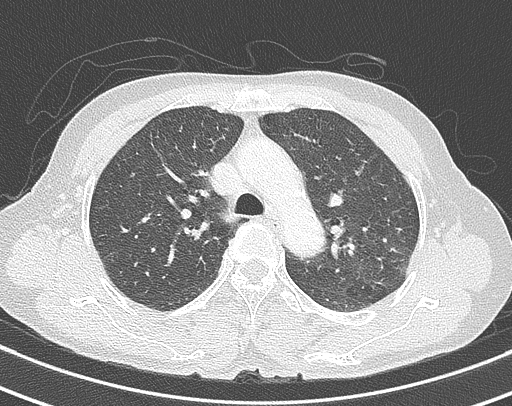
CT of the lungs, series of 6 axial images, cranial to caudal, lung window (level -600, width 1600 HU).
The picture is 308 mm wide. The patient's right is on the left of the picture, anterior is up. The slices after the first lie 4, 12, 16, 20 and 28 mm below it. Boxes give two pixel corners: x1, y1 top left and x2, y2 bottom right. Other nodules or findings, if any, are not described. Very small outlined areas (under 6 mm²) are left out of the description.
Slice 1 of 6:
There is a lesion in the upper left lung, surrounded by aerated lung, measuring about 13 x 8 mm on this slice. The tumor is larger on the slices below. Location on the image: x1=377 y1=237 x2=396 y2=249.
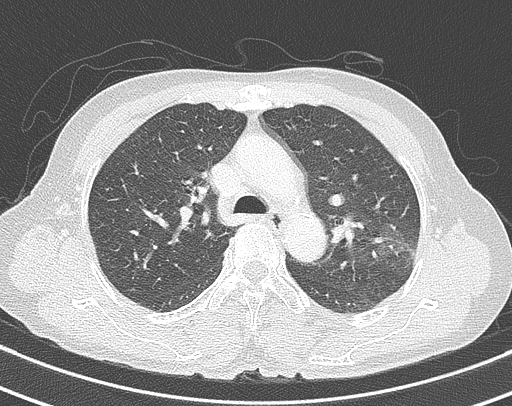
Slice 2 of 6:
It measures about 24 x 19 mm on this slice. It lies within x1=369 y1=228 x2=404 y2=259.
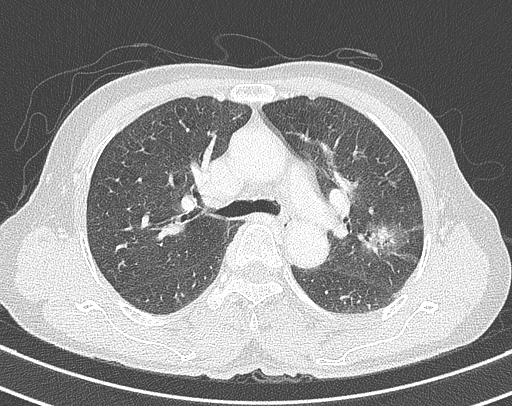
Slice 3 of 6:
A mass is seen within the left lung, with aerated lung around it; it measures about 30 by 22 mm here. Location on the image: x1=358 y1=221 x2=407 y2=256.
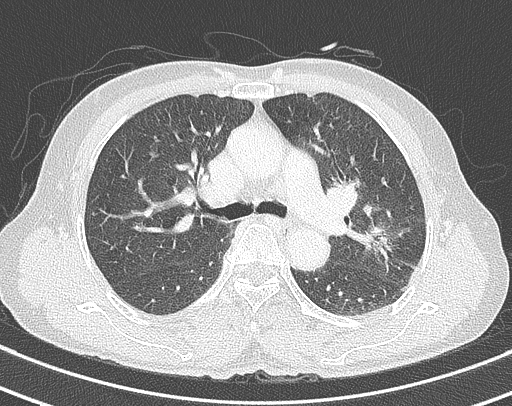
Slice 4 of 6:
It measures about 2.5 x 2.5 cm on this slice. It lies within x1=362 y1=220 x2=401 y2=255.
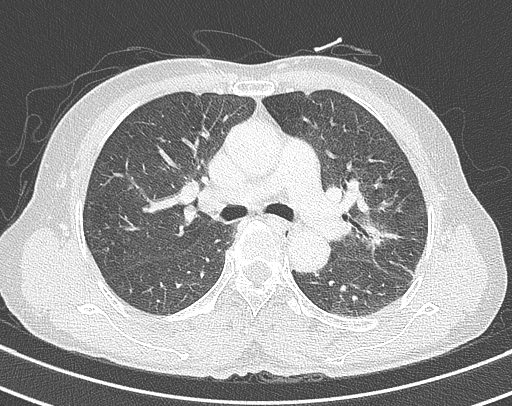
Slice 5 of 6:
The lesion measures about 24 x 22 mm here. It lies within x1=357 y1=219 x2=391 y2=251.
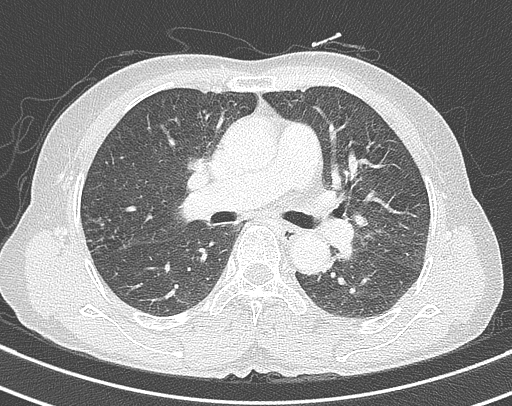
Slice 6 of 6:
The lesion measures about 7 by 5 mm here. The tumor is larger on the slices above. Position: x1=376 y1=226 x2=382 y2=236.
Conclusion: The mass measures 30 by 22 mm at its widest and spans 31 mm craniocaudally. Primary lung cancer should be considered.